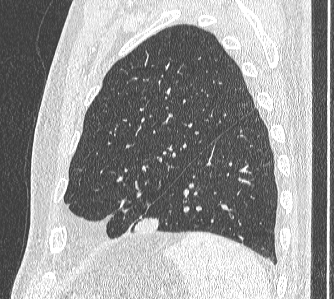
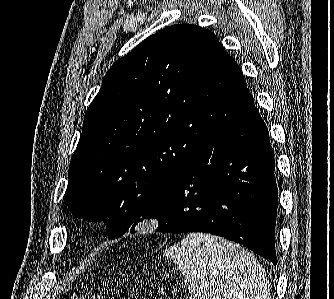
Chest CT, sagittal reconstruction through the left lung, shown in a lung window and a soft-tissue window.
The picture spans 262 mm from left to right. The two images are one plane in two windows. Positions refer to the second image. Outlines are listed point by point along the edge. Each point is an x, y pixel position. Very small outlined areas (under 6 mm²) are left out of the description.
Description: This plane shows a solid nodule within the lower left lung, about 22 x 15 mm. It has a median density of about 45 HU. Outline: 151,215 155,219 158,220 155,230 152,233 147,233 144,231 135,232 134,228 140,220 142,218 149,218.
Impression: Suspicious for primary lung cancer.